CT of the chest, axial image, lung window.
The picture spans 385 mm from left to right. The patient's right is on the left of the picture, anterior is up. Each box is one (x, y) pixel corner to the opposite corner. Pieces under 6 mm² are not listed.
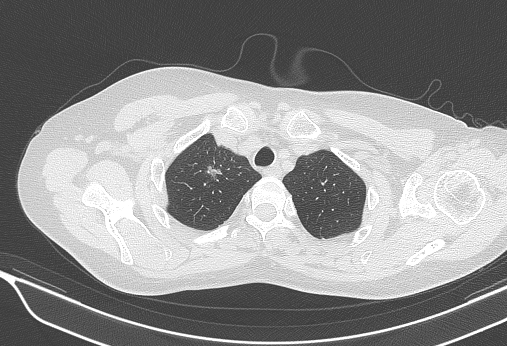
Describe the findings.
Nodule within the upper right lung, with aerated lung around it, about 12 x 9 mm in this plane. Concerning for primary lung cancer.
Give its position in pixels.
It lies within (207, 166) to (221, 177).